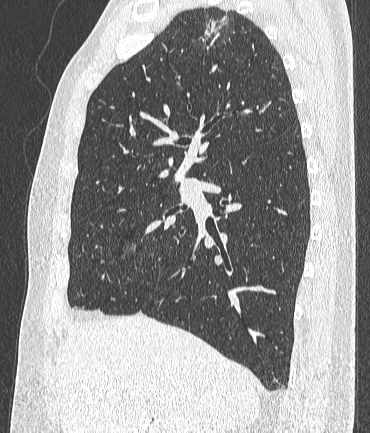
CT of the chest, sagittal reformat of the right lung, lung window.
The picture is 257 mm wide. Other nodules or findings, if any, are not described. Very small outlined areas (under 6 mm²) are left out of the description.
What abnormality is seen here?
A nodule is seen within the upper right lung, with aerated lung around it; it measures about 3.2 x 2.4 cm here. Concerning for primary lung cancer.